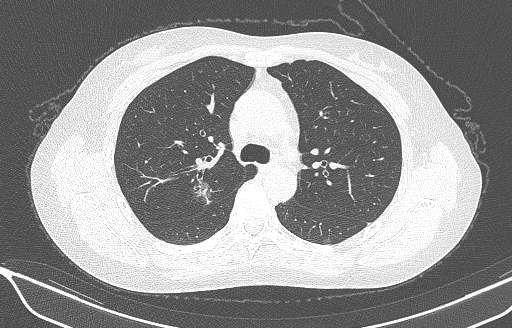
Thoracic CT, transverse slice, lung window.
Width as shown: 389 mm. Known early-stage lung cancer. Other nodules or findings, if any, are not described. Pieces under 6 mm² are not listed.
Findings: This slice shows a nodule within the right lung, toward the back, about 23 by 18 mm.
IMPRESSION: This is the known early-stage lung cancer.